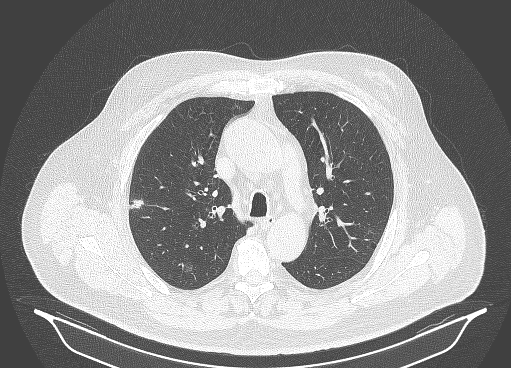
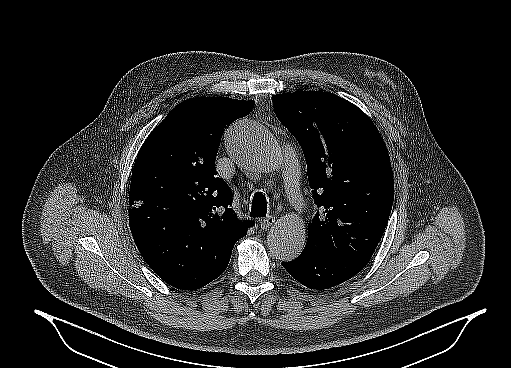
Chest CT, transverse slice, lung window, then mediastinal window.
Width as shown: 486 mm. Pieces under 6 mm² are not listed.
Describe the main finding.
There is a solid nodule in the upper right lung, surrounded by aerated lung, measuring about 17 x 14 mm on this slice. Primary lung cancer should be considered.